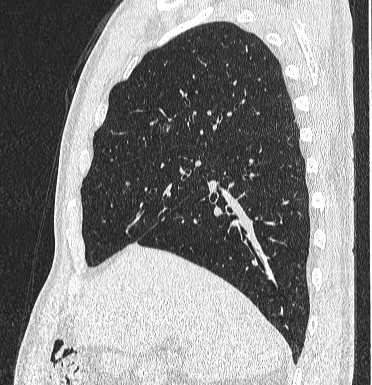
Chest CT, sagittal reconstruction through the right lung, lung window settings.
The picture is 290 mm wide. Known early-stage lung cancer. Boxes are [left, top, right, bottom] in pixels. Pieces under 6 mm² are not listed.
FINDINGS: There is a ground-glass nodule in the right lung, surrounded by aerated lung, measuring about 1.2 x 1.2 cm on this plane. It lies within [159, 122, 171, 134].
Summary: In keeping with the known early-stage lung cancer.